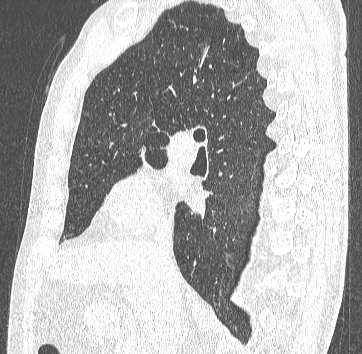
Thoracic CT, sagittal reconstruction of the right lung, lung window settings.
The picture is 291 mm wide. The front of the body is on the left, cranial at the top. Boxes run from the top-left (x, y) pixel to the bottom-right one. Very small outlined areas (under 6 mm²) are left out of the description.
- Findings: Nodule in the upper right lung, surrounded by aerated lung, about 12 x 12 mm in this plane.
- Position: It lies within (199, 43) to (211, 55).
- Impression: Concerning for primary lung cancer.